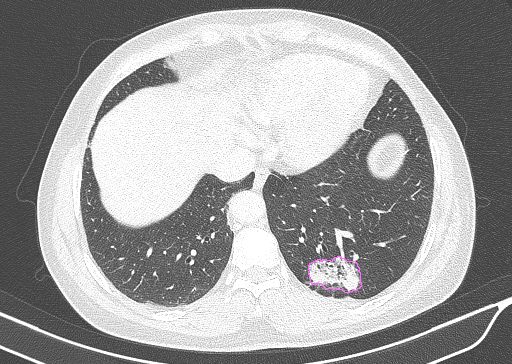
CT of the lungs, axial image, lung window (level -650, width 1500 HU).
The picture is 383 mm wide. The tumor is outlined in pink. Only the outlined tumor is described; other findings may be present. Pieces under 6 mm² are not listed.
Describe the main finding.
There is a mass in the lower left lung, surrounded by aerated lung, toward the back, measuring about 42 by 26 mm on this slice. Suspicious for primary lung cancer.